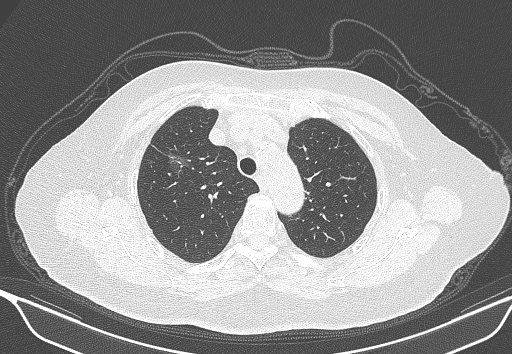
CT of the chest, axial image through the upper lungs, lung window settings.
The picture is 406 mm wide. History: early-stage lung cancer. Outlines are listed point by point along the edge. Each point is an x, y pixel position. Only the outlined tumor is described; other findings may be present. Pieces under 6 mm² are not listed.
FINDINGS: This slice shows a nodule in the upper right lung, surrounded by aerated lung, about 23 x 15 mm. Outline: (169, 153) (172, 153) (175, 155) (181, 154) (187, 160) (189, 172) (185, 173) (183, 176) (180, 176) (178, 172) (175, 173) (172, 169) (173, 168) (170, 165) (171, 161) (168, 159).
Summary: In keeping with the known early-stage lung cancer.